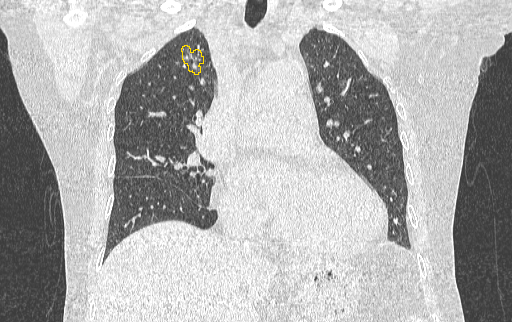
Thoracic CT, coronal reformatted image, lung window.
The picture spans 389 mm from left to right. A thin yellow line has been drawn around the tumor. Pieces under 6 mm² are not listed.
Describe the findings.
Nodule within the upper right lung, with aerated lung around it, about 23 by 14 mm in this plane. Primary lung cancer should be considered.